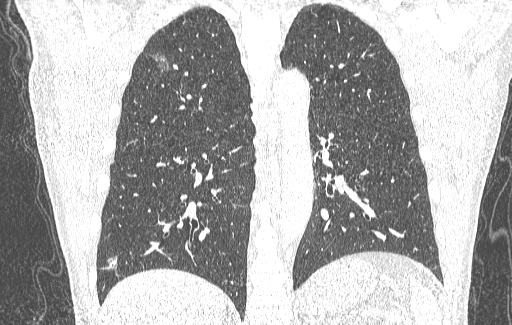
CT of the chest, coronal reformat, lung window settings.
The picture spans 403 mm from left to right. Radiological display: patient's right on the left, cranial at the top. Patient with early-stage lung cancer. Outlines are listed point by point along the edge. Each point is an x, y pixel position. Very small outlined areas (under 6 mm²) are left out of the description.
A nodule is seen within the upper right lung, with aerated lung around it; it measures about 17 x 13 mm here. Its edge follows 161,53 163,56 166,56 167,63 169,64 169,69 158,69 158,66 153,59 153,56 154,55 158,56. This is the known early-stage lung cancer.